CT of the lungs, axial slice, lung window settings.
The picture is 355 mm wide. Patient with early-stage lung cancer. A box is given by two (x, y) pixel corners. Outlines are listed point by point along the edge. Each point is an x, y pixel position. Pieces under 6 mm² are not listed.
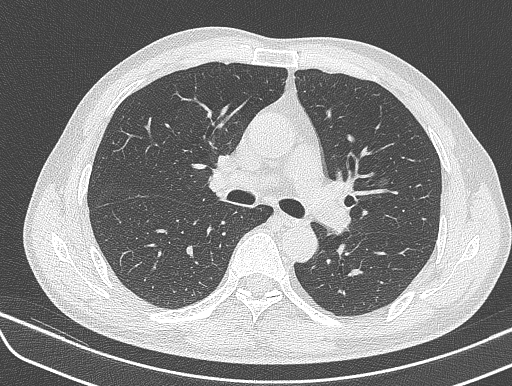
On this image: Two separate areas of tumor are outlined on this slice. The tumor lies in the mid left lung, surrounded by aerated lung. Part 1 measures about 11 by 6 mm. Part 2 measures about 7 x 5 mm. This slice lies near the upper end of the tumor. Part 1. Location on the image: (367, 190)-(381, 196). Part 2. Its outline runs through (381, 179) (384, 182) (384, 188) (381, 188) (381, 186) (378, 183).